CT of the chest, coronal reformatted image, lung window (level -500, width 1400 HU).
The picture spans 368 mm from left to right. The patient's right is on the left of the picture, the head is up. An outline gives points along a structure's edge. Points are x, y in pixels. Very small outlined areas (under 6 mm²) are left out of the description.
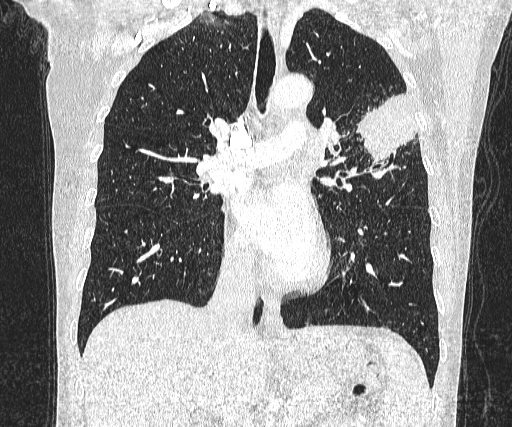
On this image: Solid mass in the left lung, about 51 x 41 mm in this plane. Its outline runs through 400,95 407,96 407,106 411,111 411,120 416,125 416,134 411,140 399,145 392,155 382,160 376,155 370,155 364,145 366,138 361,137 357,125 371,107 384,106 388,99.
IMPRESSION: Concerning for primary lung cancer.